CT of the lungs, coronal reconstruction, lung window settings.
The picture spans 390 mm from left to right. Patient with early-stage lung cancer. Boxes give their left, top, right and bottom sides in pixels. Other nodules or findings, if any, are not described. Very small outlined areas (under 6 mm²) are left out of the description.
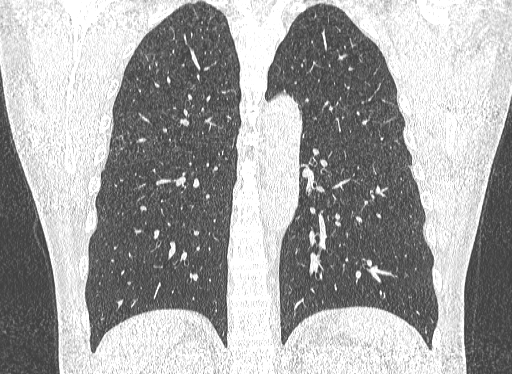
FINDINGS: Nodule within the upper right lung, with aerated lung around it, about 7 by 6 mm in this plane. This plane passes near the tumor's edge. Its bounding box is left=152, top=58, right=159, bottom=65.